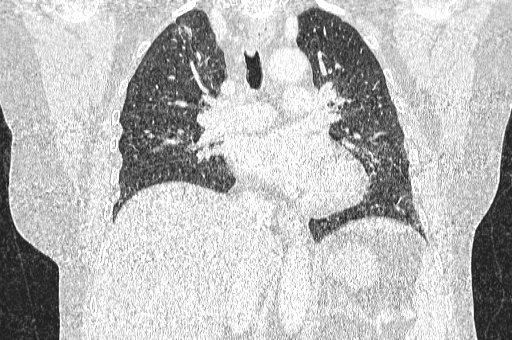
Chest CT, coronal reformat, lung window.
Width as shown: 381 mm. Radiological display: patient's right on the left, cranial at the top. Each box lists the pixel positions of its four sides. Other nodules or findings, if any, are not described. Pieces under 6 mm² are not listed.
Description: There is a lesion within the upper right lung, with aerated lung around it, measuring about 7 by 6 mm on this plane. This plane passes near the tumor's edge. It lies within left=186, top=27, right=192, bottom=35.